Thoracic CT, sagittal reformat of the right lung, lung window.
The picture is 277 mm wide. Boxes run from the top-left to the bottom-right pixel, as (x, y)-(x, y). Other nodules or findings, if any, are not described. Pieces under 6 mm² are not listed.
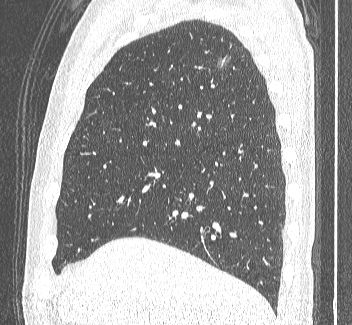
- Findings: Nodule within the upper right lung, with aerated lung around it, posteriorly, about 21 x 12 mm in this plane.
- Position: (215, 51)-(235, 69).
- Impression: Suspicious for primary lung cancer.